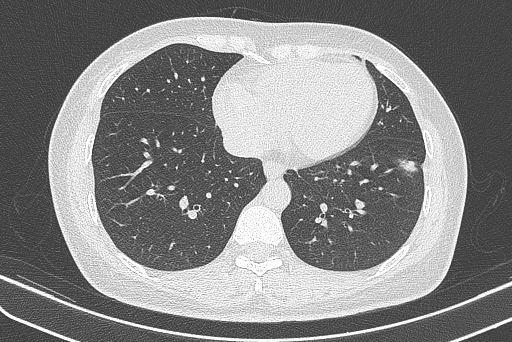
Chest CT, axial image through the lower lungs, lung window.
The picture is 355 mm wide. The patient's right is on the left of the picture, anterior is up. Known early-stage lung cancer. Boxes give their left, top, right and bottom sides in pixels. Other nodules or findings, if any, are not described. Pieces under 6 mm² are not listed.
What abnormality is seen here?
A nodule is seen in the lower left lung, surrounded by aerated lung; it measures about 16 x 15 mm here. This is the known early-stage lung cancer.
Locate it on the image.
Location on the image: left=395, top=159, right=416, bottom=177.